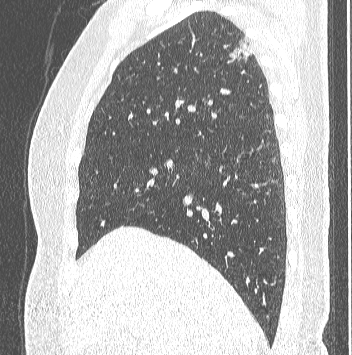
Chest CT, sagittal reconstruction of the right lung, lung window settings.
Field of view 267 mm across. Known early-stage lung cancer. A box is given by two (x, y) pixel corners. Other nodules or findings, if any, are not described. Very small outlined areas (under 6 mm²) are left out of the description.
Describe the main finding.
There is a nodule in the upper right lung, toward the back, measuring about 21 by 16 mm on this plane. This is the known early-stage lung cancer.
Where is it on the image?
Position: (227, 45)-(250, 63).